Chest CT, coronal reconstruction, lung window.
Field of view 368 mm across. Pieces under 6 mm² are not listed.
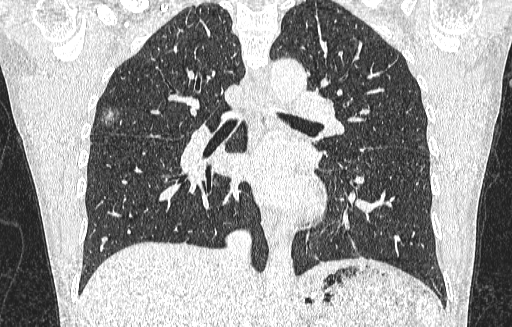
On this image: A nodule is seen in the mid right lung, surrounded by aerated lung; it measures about 16 by 15 mm here.
Summary: Concerning for primary lung cancer.